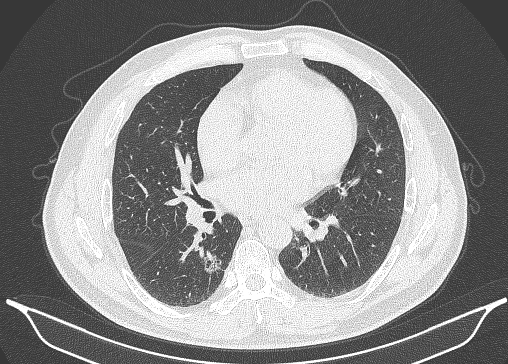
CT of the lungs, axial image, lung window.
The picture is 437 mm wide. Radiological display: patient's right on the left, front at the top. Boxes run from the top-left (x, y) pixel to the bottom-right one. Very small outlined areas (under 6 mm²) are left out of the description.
FINDINGS: This slice shows a nodule in the mid right lung, toward the back, about 21 x 16 mm. Its bounding box is (203, 250) to (221, 273).
Summary: Primary lung cancer should be considered.